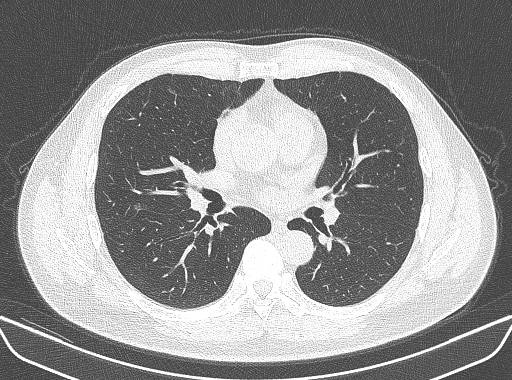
CT of the lungs, axial image, lung window (level -650, width 1500 HU).
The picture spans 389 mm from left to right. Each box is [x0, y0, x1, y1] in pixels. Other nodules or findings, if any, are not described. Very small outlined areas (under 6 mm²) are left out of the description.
Nodule in the mid right lung, surrounded by aerated lung, about 10 by 8 mm in this plane. Location on the image: [135, 203, 146, 212]. Primary lung cancer should be considered.